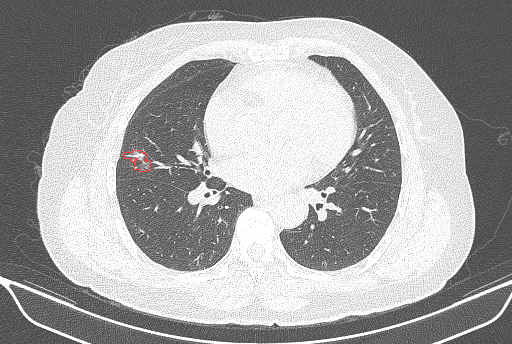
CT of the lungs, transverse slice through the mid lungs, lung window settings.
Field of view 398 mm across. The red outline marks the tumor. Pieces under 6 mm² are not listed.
Findings: Nodule in the mid right lung, surrounded by aerated lung, about 2.3 x 1.4 cm in this plane.
Summary: Concerning for primary lung cancer.